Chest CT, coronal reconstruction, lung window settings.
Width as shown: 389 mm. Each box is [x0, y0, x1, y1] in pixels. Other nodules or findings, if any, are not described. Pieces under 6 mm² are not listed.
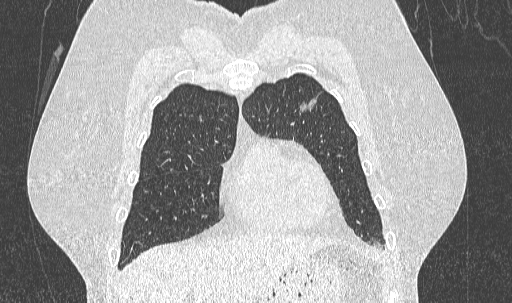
FINDINGS: There is a nodule within the mid left lung, with aerated lung around it, measuring about 17 x 11 mm on this plane. Its bounding box is [299, 97, 314, 114].
Impression: Concerning for primary lung cancer.